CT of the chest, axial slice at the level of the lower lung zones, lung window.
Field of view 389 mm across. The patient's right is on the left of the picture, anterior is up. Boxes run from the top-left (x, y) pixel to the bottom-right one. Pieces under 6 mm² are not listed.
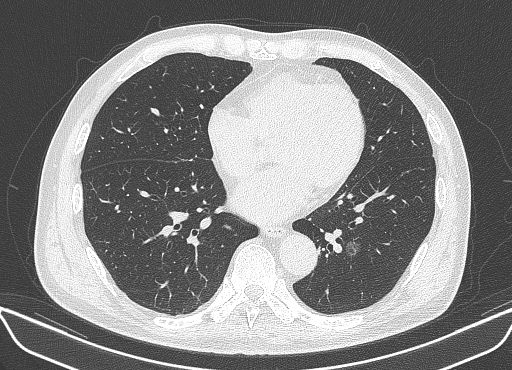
Description: There is a nodule within the lower left lung, with aerated lung around it, toward the back, measuring about 14 x 13 mm on this slice. It lies within (345, 242) to (361, 257).
Conclusion: Primary lung cancer should be considered.